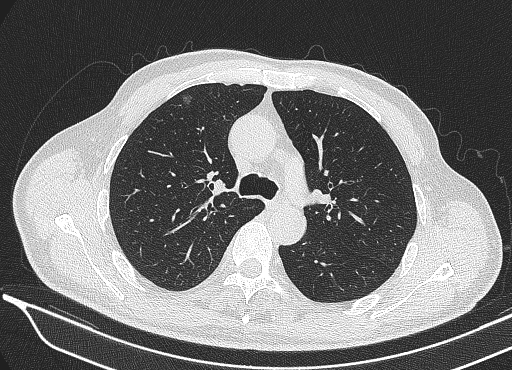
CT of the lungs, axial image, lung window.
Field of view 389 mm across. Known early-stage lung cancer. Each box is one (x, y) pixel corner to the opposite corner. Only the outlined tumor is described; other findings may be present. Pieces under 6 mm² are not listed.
This slice shows a nodule within the right lung, with aerated lung around it, anteriorly, about 12 x 9 mm. Position: (181, 95) to (192, 108). This is the known early-stage lung cancer.